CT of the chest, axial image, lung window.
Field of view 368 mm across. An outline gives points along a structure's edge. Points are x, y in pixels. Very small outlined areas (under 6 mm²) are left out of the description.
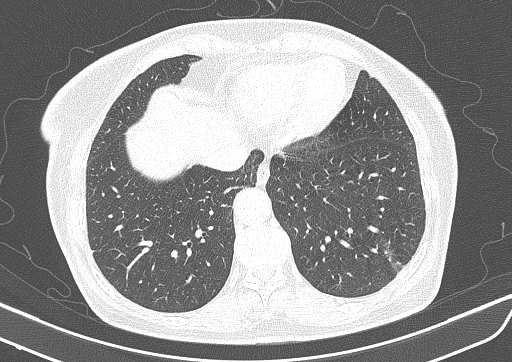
The outlined tumor is cut in two separate parts on this slice. The tumor lies in the lower left lung, surrounded by aerated lung, posteriorly. Part 1 measures about 11 by 6 mm. Part 2 measures about 8 by 4 mm. This slice lies near the lower end of the tumor. Part 1. Outline: 384,249 387,249 388,253 394,253 395,258 392,258 391,256 386,256. Part 2. Its edge follows 390,263 393,263 393,266 390,266 389,270 386,270 386,267 389,267.